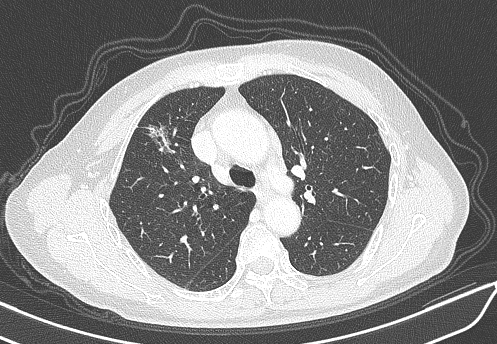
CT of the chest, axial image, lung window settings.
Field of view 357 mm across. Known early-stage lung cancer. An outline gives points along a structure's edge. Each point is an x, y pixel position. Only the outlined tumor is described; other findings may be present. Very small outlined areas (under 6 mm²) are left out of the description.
FINDINGS: There is a lesion within the right lung, with aerated lung around it, anteriorly, measuring about 2.8 x 2.1 cm on this slice. Outline: 162,122 168,125 169,127 174,127 174,130 172,130 168,134 171,141 172,151 171,156 168,156 167,152 166,154 158,154 160,146 157,142 150,138 148,134 149,132 148,128 150,125 153,124 158,126.
IMPRESSION: In keeping with the known early-stage lung cancer.